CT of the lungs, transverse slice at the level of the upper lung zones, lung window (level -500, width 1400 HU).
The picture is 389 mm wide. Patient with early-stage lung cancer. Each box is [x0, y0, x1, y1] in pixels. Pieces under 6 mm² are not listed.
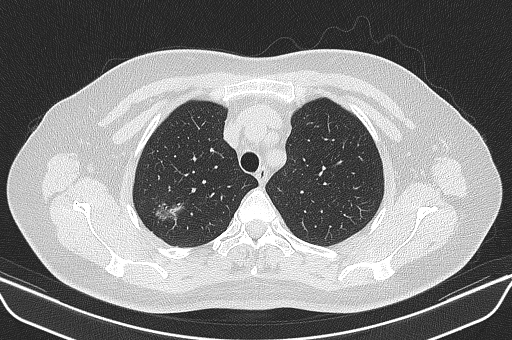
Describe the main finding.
A nodule is seen within the upper right lung, with aerated lung around it, posteriorly; it measures about 24 x 21 mm here. This is the known early-stage lung cancer.
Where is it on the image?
Position: [155, 201, 183, 224].